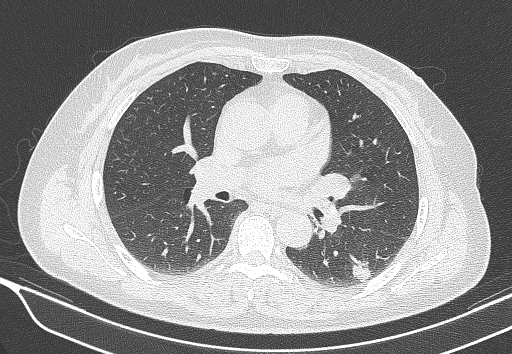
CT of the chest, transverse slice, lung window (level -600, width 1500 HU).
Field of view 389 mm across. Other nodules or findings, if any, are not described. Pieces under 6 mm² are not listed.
On this image: Solid nodule within the mid left lung, posteriorly, about 17 x 14 mm in this plane.
Summary: Concerning for primary lung cancer.